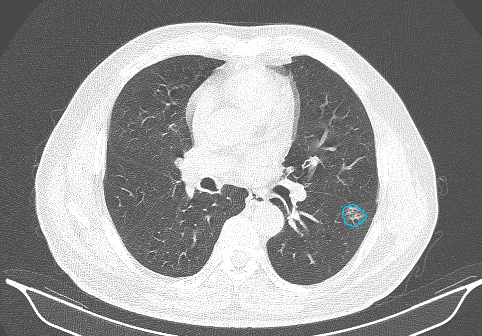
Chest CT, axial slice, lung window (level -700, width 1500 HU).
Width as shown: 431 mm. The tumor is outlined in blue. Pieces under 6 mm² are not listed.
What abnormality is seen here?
Nodule within the mid left lung, with aerated lung around it, about 21 by 18 mm in this plane. Primary lung cancer should be considered.